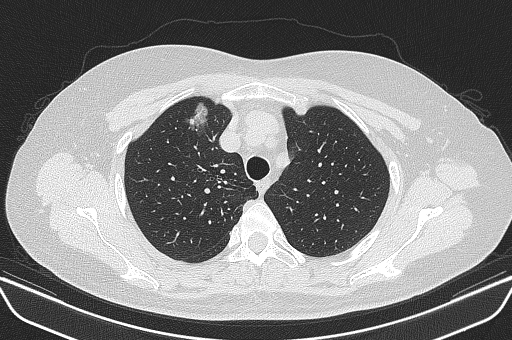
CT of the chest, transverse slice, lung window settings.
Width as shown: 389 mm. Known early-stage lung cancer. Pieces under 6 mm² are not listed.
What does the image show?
Nodule within the upper right lung, with aerated lung around it, anteriorly, about 2.2 x 1.9 cm in this plane. This is the known early-stage lung cancer.